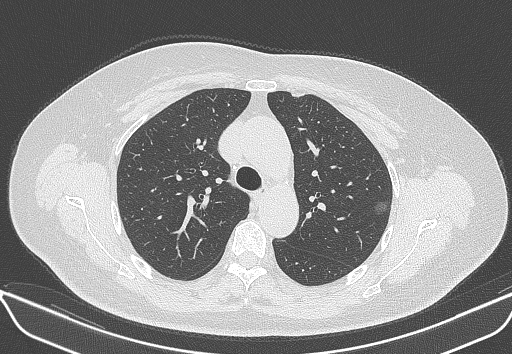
CT of the chest, axial slice at the level of the upper lung zones, lung window.
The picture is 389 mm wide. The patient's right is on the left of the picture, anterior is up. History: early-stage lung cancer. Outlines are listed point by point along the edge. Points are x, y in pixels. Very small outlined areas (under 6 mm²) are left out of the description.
Nodule within the upper left lung, about 13 x 12 mm in this plane. Its edge follows 382,200 387,203 386,206 388,210 386,213 378,215 374,206. In keeping with the known early-stage lung cancer.